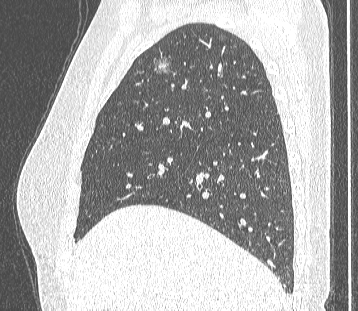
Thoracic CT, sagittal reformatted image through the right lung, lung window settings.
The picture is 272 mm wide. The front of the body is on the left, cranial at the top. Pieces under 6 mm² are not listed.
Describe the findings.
A nodule is seen in the upper right lung, surrounded by aerated lung, toward the front; it measures about 16 x 12 mm here. Concerning for primary lung cancer.